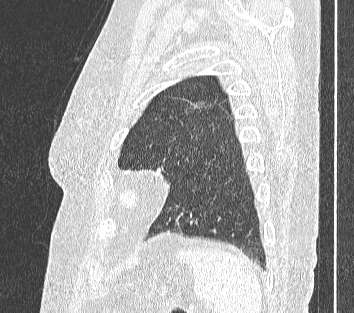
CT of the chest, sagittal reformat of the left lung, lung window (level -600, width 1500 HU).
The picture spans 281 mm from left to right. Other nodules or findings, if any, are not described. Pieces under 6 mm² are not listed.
A nodule is seen within the mid left lung, with aerated lung around it; it measures about 16 x 7 mm here. This plane passes near the tumor's edge.